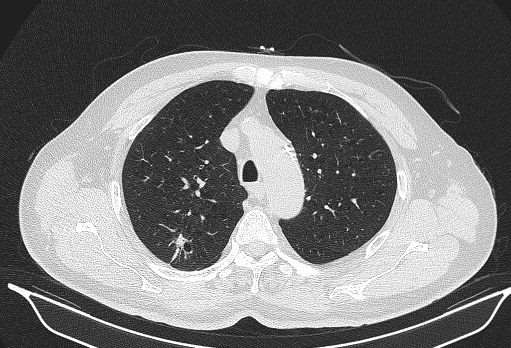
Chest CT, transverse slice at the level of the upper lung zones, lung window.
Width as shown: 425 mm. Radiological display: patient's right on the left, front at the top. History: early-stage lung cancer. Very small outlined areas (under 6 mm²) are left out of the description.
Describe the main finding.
Nodule within the upper right lung, with aerated lung around it, posteriorly, about 17 x 12 mm in this plane. In keeping with the known early-stage lung cancer.